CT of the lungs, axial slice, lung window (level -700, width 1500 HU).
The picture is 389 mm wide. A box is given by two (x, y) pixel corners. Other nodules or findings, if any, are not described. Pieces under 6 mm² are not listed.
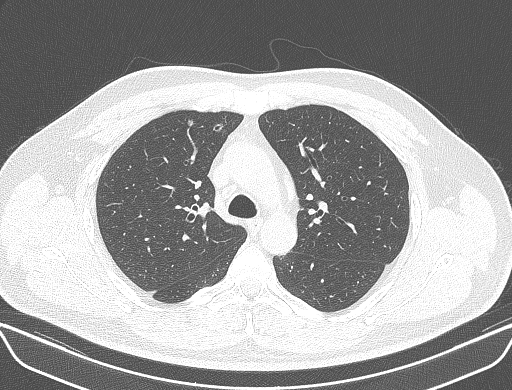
Findings: Nodule in the right lung, anteriorly, about 13 by 11 mm in this plane. Its bounding box is (212, 120)-(228, 133).
Conclusion: Primary lung cancer should be considered.